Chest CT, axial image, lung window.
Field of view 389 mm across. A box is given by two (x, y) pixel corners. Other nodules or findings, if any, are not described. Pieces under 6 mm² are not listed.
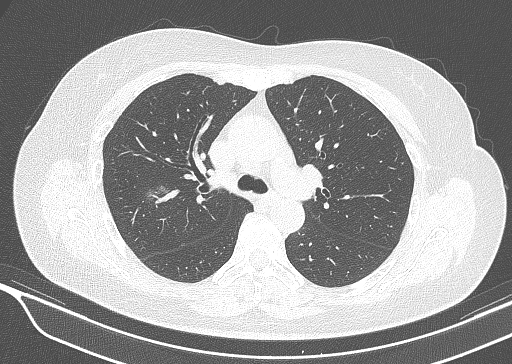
FINDINGS: This slice shows a nodule within the right lung, with aerated lung around it, about 1.8 x 1.4 cm. It lies within (147, 186)-(167, 203).
Impression: Primary lung cancer should be considered.